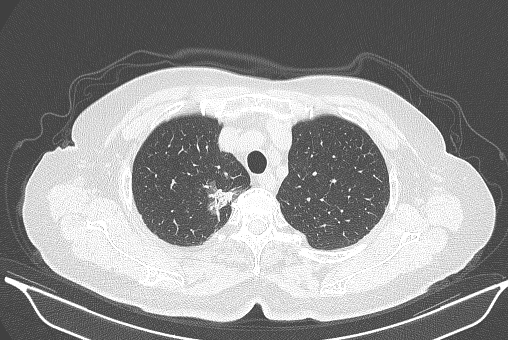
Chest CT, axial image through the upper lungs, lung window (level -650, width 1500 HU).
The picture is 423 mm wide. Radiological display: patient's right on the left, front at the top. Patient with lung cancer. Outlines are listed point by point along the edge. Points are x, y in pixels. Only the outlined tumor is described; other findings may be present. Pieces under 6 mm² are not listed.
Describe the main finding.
A lesion is seen in the upper right lung; it measures about 28 x 27 mm here. This is the known lung cancer.
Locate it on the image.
Outline: 210,182 215,183 216,187 221,191 223,190 226,192 227,191 236,191 236,194 232,195 229,198 228,203 221,207 221,210 219,211 219,213 213,213 213,209 208,208 209,189 206,188 206,185 209,184.